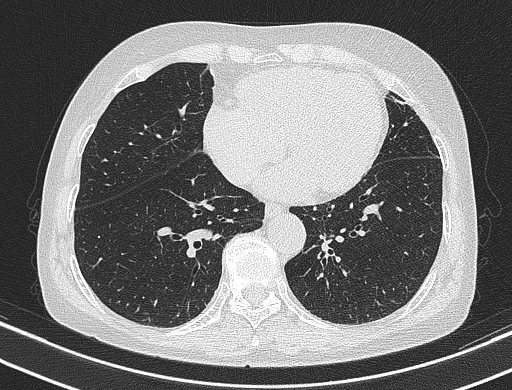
Thoracic CT, axial slice, lung window.
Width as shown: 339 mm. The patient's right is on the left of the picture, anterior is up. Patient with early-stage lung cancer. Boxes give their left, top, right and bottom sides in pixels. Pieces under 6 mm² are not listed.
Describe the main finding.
A nodule is seen in the lower left lung; it measures about 11 x 8 mm here. This is the known early-stage lung cancer.
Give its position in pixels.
It lies within left=320, top=233, right=334, bottom=242.